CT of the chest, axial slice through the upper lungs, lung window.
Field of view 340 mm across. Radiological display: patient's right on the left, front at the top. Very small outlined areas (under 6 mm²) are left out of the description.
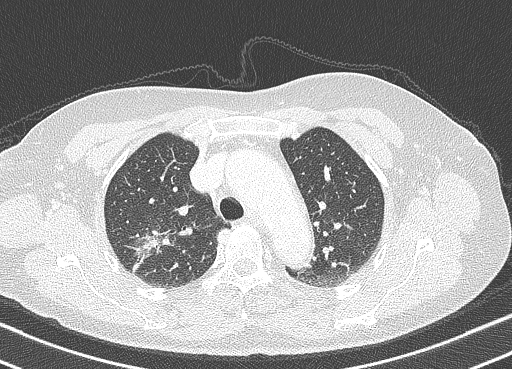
- Findings: This slice shows a solid lesion within the upper right lung, with aerated lung around it, posteriorly, about 2.8 x 2.0 cm.
- Impression: Primary lung cancer should be considered.